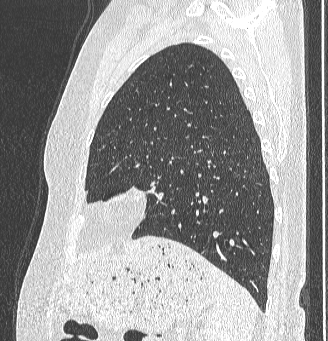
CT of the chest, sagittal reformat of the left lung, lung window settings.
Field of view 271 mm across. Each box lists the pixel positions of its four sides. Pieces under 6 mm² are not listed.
Two separate areas of tumor are outlined on this plane. The tumor lies within the left lung, with aerated lung around it, posteriorly. Part 1 measures about 10 by 6 mm. Part 2 measures about 6 x 5 mm. Only the margin of the tumor lies in this plane. Part 1. Position: left=241, top=167, right=247, bottom=178. Part 2. It lies within left=247, top=173, right=251, bottom=179.